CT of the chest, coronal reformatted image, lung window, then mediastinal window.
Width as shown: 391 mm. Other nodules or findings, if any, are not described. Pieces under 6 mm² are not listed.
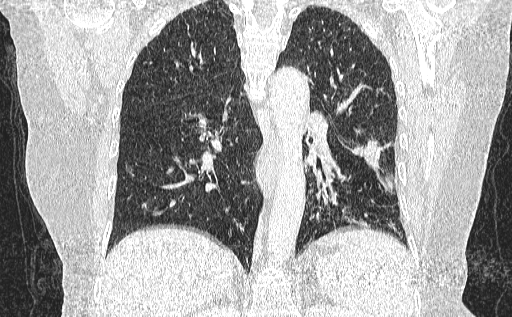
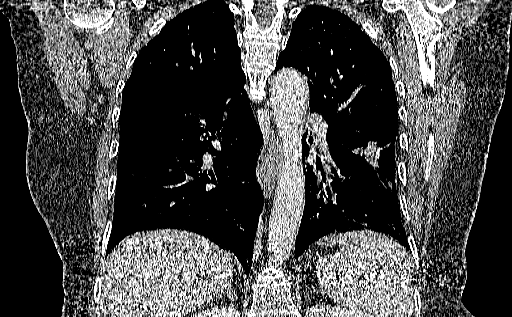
{"findings": "This plane shows a solid nodule in the left lung, surrounded by aerated lung, about 27 x 20 mm.", "appearance": "It has a median density of about 40 HU.", "impression": "Primary lung cancer should be considered."}